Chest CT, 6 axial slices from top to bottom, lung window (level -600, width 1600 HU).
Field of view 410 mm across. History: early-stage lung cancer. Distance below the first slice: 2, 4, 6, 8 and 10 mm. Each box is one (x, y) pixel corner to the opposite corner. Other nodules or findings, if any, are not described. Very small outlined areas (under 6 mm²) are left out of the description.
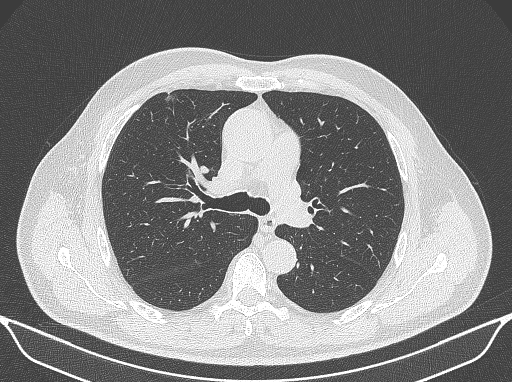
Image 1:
Nodule in the mid right lung, surrounded by aerated lung, toward the front, about 1.2 x 1.0 cm in this plane. Position: (165, 94) to (178, 106).
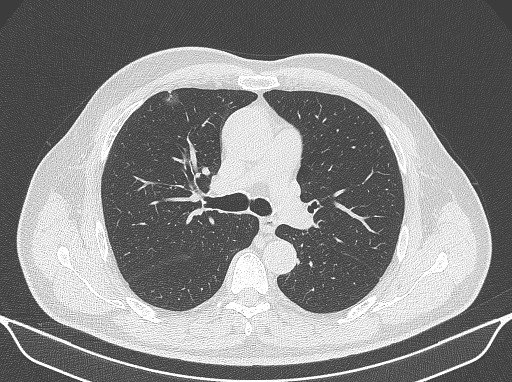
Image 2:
At this level it is about 12 x 9 mm. Position: (164, 94) to (178, 105).
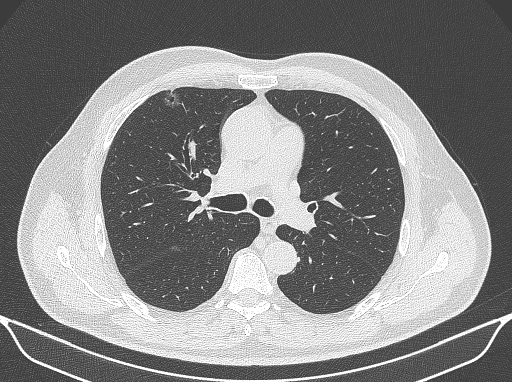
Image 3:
This slice shows a nodule in the mid right lung, anteriorly, about 14 x 14 mm. Location on the image: (164, 91) to (181, 107).
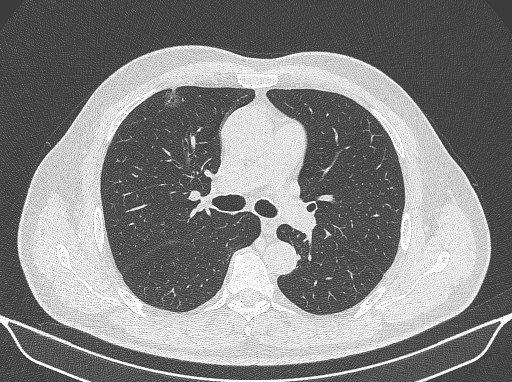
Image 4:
The nodule measures about 16 by 15 mm here. Position: (164, 90) to (182, 108).
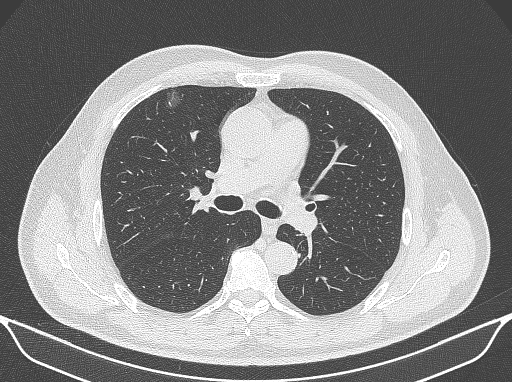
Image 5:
A nodule is seen within the mid right lung, with aerated lung around it, anteriorly; it measures about 1.6 x 1.5 cm here. Location on the image: (164, 90) to (182, 108).
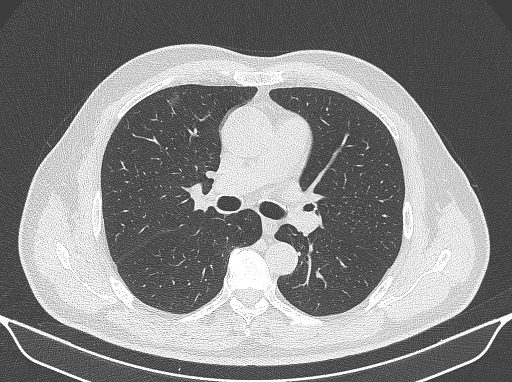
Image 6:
The nodule measures about 1.4 x 1.1 cm here. Location on the image: (167, 92) to (180, 108).
Summary: Nodule measuring 16 x 15 mm on its widest slice and 15 mm from top to bottom, volume about 1.5 mL. In keeping with the known early-stage lung cancer.